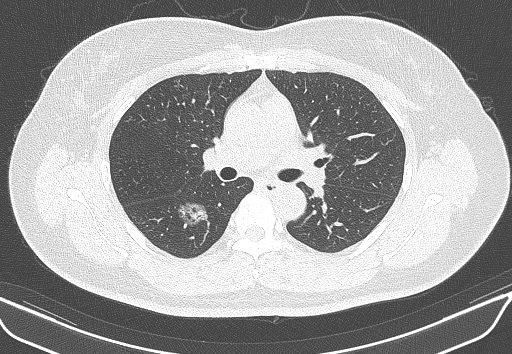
Thoracic CT, axial image through the mid lungs, lung window settings.
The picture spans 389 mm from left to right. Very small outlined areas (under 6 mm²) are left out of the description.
On this image: There is a nodule within the mid right lung, with aerated lung around it, posteriorly, measuring about 2.3 x 1.9 cm on this slice.
Summary: Suspicious for primary lung cancer.